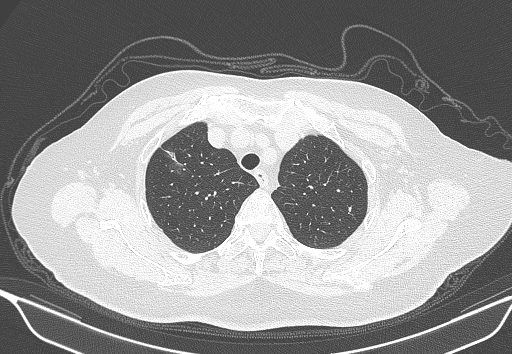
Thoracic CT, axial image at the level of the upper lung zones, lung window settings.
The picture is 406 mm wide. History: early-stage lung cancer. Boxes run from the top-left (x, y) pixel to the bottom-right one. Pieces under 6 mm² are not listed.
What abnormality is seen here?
A nodule is seen in the upper right lung, surrounded by aerated lung, toward the front; it measures about 7 x 6 mm here. The tumor is larger on the slices below.
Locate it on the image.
Its bounding box is (169, 154) to (177, 160).